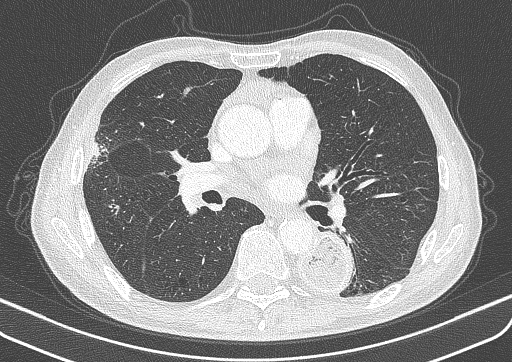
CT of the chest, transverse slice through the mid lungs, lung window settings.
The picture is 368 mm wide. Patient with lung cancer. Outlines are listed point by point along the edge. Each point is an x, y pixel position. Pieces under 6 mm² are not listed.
{"findings": "This slice shows a lesion in the mid right lung, about 15 x 8 mm. This slice lies near the lower end of the tumor.", "position": "Its outline runs through (95, 143) (99, 144) (100, 146) (100, 156) (95, 162) (92, 162) (90, 158) (93, 155) (92, 146)."}